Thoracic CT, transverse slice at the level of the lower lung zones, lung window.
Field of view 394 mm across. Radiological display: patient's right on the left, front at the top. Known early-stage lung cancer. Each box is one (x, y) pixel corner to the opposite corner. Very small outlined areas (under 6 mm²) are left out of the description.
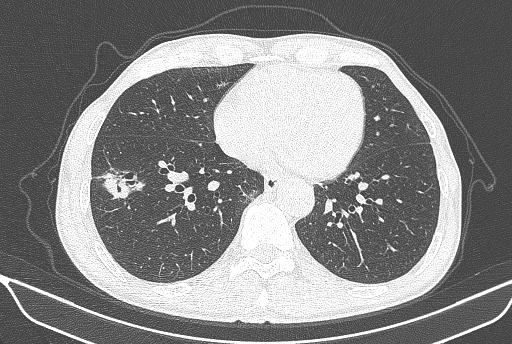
FINDINGS: There is a mass in the lower right lung, surrounded by aerated lung, measuring about 34 by 23 mm on this slice. Position: (103, 171) to (145, 198).
Impression: This is the known early-stage lung cancer.